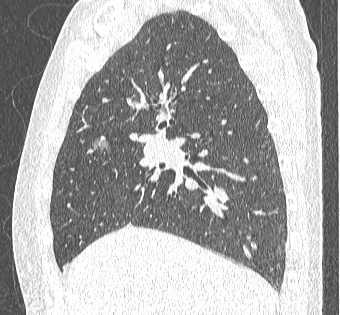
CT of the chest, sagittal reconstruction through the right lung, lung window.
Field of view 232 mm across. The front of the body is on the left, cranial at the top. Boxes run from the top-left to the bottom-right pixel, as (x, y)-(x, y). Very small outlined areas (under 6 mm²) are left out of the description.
On this image: This plane shows a nodule within the mid right lung, with aerated lung around it, anteriorly, about 12 x 10 mm. It lies within (93, 138)-(108, 151).
Impression: Concerning for primary lung cancer.